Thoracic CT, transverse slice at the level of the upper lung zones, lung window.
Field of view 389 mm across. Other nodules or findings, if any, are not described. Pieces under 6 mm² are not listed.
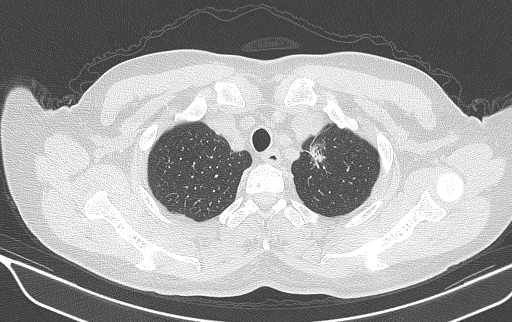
On this image: There is a lesion in the upper left lung, surrounded by aerated lung, measuring about 1.9 x 1.5 cm on this slice.
Impression: Primary lung cancer should be considered.